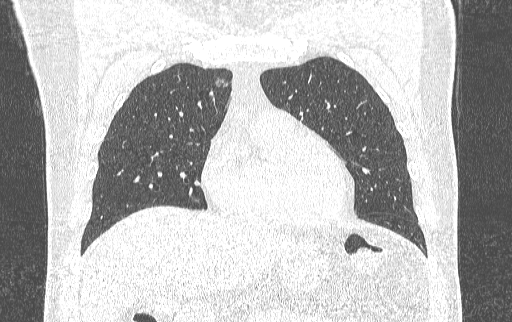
Thoracic CT, coronal reformat, lung window (level -700, width 1500 HU).
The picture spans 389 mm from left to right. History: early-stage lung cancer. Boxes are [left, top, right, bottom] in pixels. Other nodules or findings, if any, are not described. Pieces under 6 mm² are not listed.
Nodule in the upper right lung, about 11 x 8 mm in this plane. Location on the image: [214, 78, 227, 87]. This is the known early-stage lung cancer.